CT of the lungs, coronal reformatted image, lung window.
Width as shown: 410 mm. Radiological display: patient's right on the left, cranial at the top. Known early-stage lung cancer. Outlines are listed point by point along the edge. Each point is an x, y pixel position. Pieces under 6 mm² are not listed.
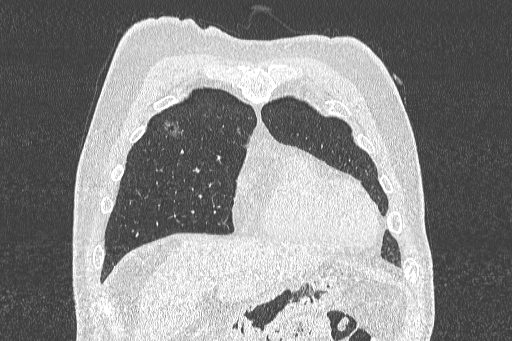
This plane shows a nodule in the mid right lung, surrounded by aerated lung, about 1.7 x 1.4 cm. Its edge follows (168, 119) (178, 122) (178, 125) (181, 127) (181, 133) (179, 135) (173, 136) (165, 133) (164, 125) (165, 121). This is the known early-stage lung cancer.